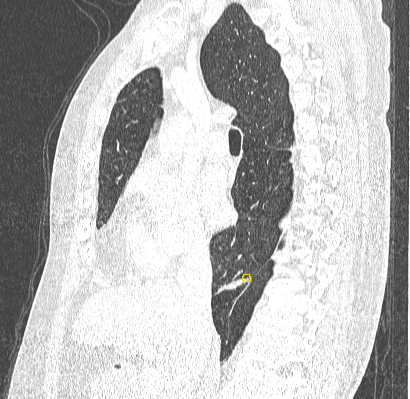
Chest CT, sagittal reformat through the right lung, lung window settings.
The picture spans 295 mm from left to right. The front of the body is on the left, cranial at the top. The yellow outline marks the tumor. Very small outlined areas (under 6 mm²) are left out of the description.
- Findings: This plane shows a lesion in the lower right lung, about 5 by 5 mm. Only the margin of the tumor lies in this plane.